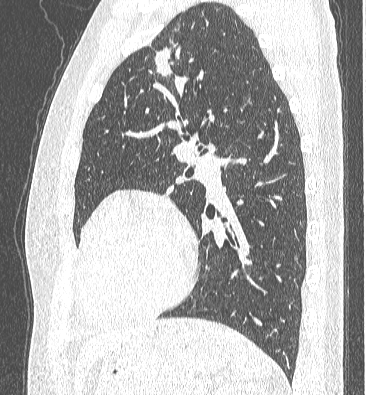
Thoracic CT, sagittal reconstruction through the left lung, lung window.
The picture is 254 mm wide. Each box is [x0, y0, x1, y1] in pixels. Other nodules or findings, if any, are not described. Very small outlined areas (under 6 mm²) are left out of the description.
The outlined tumor is cut in two separate parts on this plane. The tumor lies in the upper left lung, surrounded by aerated lung, anteriorly. Part 1 measures about 20 x 16 mm. Part 2 measures about 10 x 4 mm. Part 1. Position: [155, 48, 177, 75]. Part 2. Its bounding box is [175, 75, 180, 88]. Suspicious for primary lung cancer.